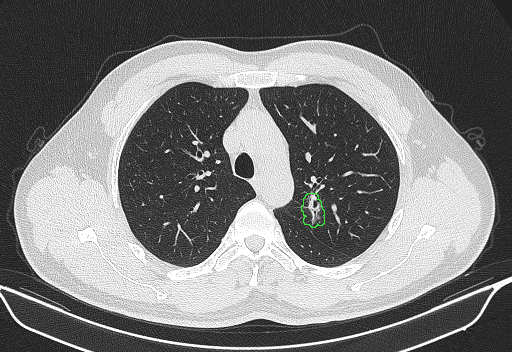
CT of the chest, axial slice through the upper lungs, lung window settings.
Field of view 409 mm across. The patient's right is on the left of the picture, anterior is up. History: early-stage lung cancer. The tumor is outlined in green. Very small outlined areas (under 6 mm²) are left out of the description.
- Findings: There is a nodule in the upper left lung, surrounded by aerated lung, posteriorly, measuring about 2.7 x 1.9 cm on this slice.
- Impression: This is the known early-stage lung cancer.